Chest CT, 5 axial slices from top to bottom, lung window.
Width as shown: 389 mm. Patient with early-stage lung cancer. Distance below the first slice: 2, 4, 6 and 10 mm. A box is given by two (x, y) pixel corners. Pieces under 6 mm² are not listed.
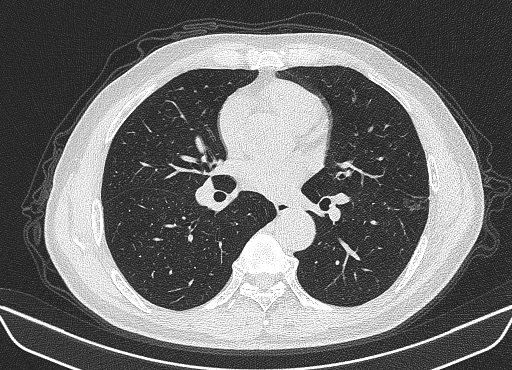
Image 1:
Pure ground-glass nodule in the mid left lung, about 1.7 x 1.4 cm in this plane.
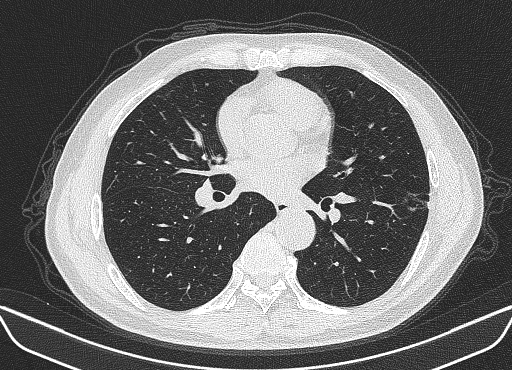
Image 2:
There is a ground-glass nodule in the mid left lung, measuring about 1.8 x 1.7 cm on this slice.
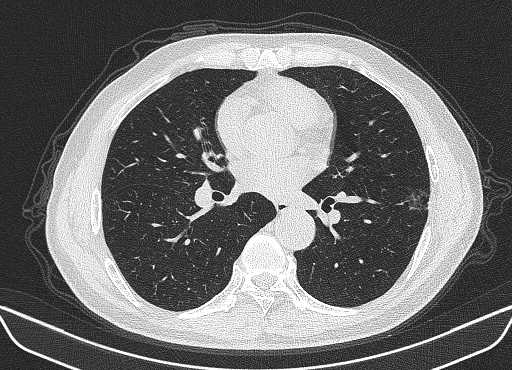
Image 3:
The pure ground-glass nodule measures about 19 x 18 mm here.
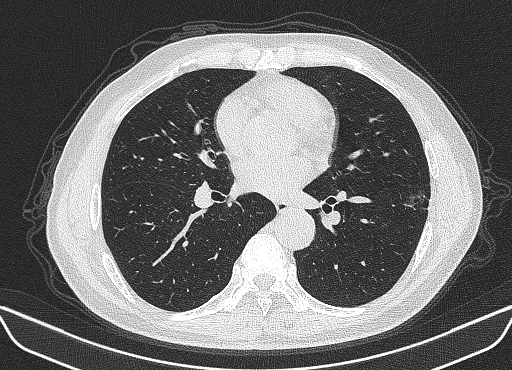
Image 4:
At this level it is about 19 x 18 mm.
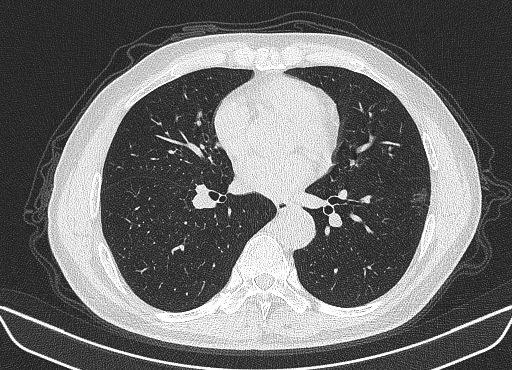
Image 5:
Nodule within the mid left lung, about 12 x 9 mm in this plane. Location on the image: (415, 191)-(428, 204).
IMPRESSION: Pure ground-glass nodule measuring 19 by 18 mm on its widest slice and 13 mm from top to bottom, volume about 2.1 mL. In keeping with the known early-stage lung cancer.